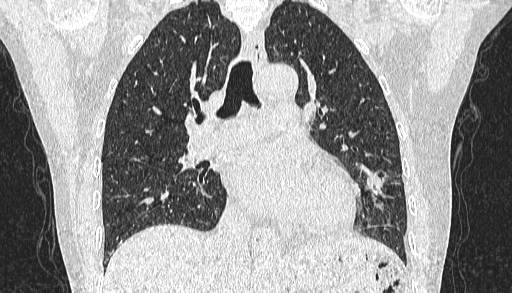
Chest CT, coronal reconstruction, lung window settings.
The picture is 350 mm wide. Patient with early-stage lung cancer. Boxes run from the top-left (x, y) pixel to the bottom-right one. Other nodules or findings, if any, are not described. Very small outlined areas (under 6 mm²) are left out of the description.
Description: A solid nodule is seen within the lower left lung, with aerated lung around it; it measures about 17 x 13 mm here. Position: (367, 170) to (383, 191).
Impression: This is the known early-stage lung cancer.